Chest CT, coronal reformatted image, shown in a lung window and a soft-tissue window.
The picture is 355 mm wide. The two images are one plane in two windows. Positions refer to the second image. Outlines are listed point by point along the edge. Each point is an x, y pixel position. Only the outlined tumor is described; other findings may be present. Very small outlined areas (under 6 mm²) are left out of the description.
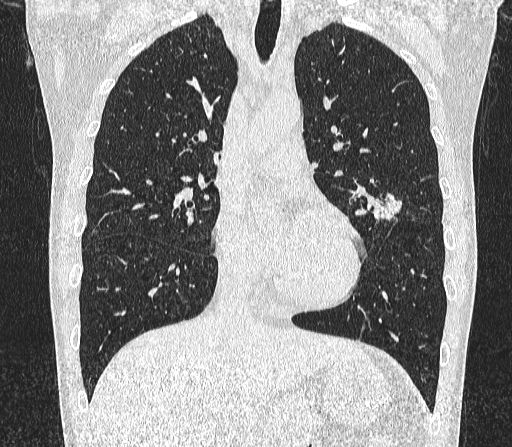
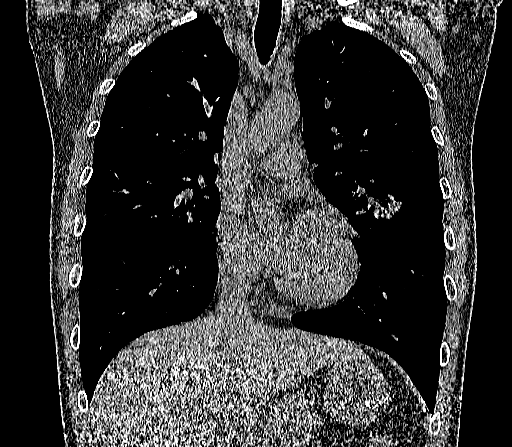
- Findings: Lesion in the mid left lung, about 20 by 14 mm in this plane. This plane passes near the tumor's edge.
- Position: Its outline runs through (391, 196) (399, 199) (401, 211) (394, 212) (390, 215) (388, 212) (386, 214) (385, 220) (382, 220) (382, 205).